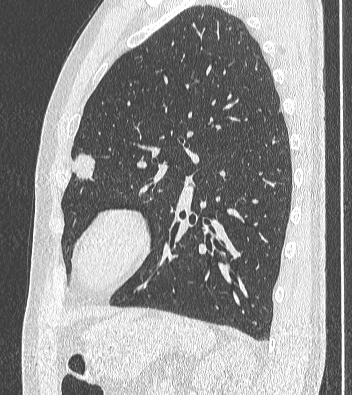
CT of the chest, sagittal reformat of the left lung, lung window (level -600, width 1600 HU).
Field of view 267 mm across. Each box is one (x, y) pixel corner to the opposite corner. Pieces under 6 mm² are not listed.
Findings: This plane shows a solid nodule in the mid left lung, anteriorly, about 23 by 20 mm. Position: (71, 153) to (94, 179).
Conclusion: Primary lung cancer should be considered.